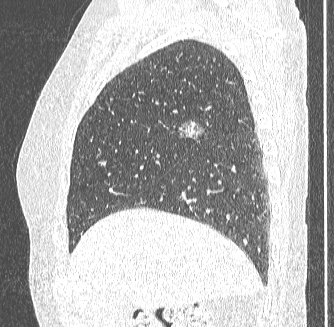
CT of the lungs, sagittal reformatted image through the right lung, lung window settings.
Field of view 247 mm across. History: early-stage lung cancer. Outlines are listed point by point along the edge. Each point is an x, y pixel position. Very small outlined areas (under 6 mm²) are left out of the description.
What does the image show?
There is a nodule within the mid right lung, with aerated lung around it, measuring about 22 x 16 mm on this plane. In keeping with the known early-stage lung cancer.
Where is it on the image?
Its outline runs through 192,120 197,124 199,124 199,126 203,128 203,131 206,132 207,135 200,135 195,139 187,137 180,138 181,134 179,133 179,127 183,127 185,123 189,123.